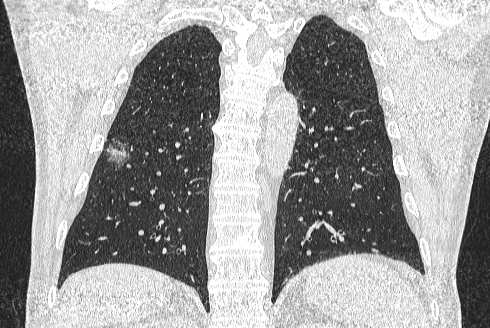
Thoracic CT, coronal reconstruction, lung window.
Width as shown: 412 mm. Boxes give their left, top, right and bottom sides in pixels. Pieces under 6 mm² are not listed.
A lesion is seen within the mid right lung, with aerated lung around it; it measures about 25 x 22 mm here. It lies within left=107, top=141, right=131, bottom=169. Primary lung cancer should be considered.